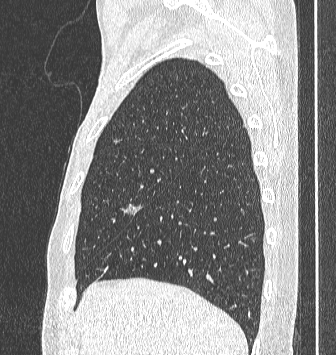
CT of the chest, sagittal reformat through the right lung, lung window settings.
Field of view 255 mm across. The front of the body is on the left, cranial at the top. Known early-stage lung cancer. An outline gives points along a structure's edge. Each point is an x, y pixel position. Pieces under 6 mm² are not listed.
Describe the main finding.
A nodule is seen in the right lung, surrounded by aerated lung; it measures about 16 x 10 mm here. This is the known early-stage lung cancer.
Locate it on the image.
Its edge follows 136,204 143,204 143,206 141,207 139,212 136,213 134,217 129,217 127,215 126,208 134,207.